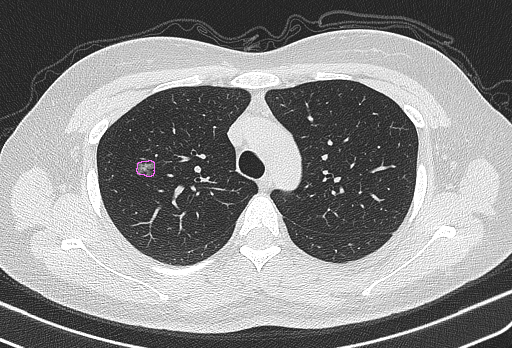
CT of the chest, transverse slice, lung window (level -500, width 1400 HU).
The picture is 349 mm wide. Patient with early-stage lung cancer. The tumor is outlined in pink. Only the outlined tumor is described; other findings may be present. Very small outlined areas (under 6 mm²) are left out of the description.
Description: A nodule is seen within the upper right lung, with aerated lung around it; it measures about 13 x 12 mm here.
IMPRESSION: In keeping with the known early-stage lung cancer.